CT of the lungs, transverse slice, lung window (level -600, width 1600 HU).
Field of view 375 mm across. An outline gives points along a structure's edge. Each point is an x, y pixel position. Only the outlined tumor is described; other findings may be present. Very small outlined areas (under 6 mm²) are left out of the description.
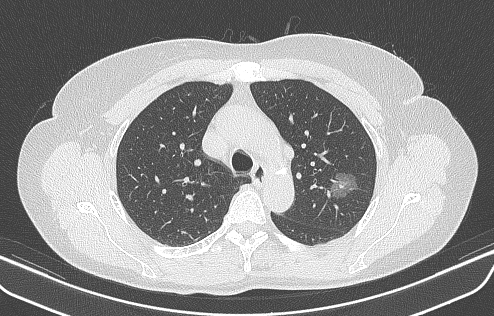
On this image: This slice shows a nodule within the upper left lung, with aerated lung around it, about 23 by 20 mm. Its outline runs through (341, 172) (352, 173) (355, 175) (356, 189) (355, 191) (347, 195) (335, 196) (332, 194) (331, 189) (333, 185) (334, 177) (336, 174).
Impression: Primary lung cancer should be considered.